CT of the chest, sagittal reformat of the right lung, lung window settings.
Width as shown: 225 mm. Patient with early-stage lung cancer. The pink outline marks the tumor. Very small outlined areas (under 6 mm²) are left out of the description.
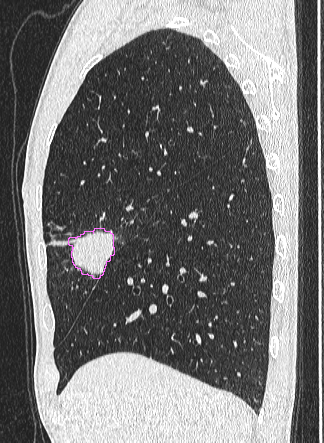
A solid mass is seen within the right lung, with aerated lung around it, anteriorly; it measures about 35 by 32 mm here. This is the known early-stage lung cancer.